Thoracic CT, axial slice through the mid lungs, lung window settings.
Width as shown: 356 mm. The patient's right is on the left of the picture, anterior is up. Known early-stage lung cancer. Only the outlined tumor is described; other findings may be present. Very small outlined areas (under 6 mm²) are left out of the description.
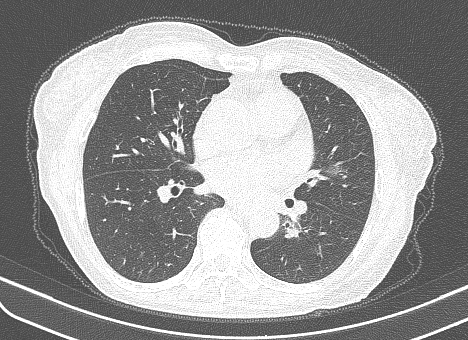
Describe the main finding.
There is a nodule in the mid left lung, surrounded by aerated lung, measuring about 1.5 x 1.1 cm on this slice. This is the known early-stage lung cancer.